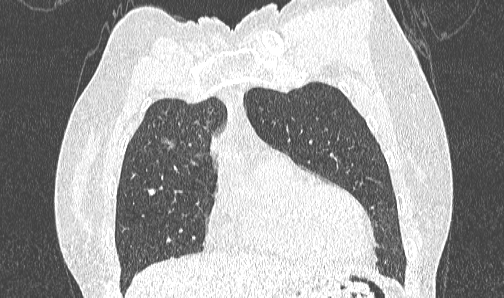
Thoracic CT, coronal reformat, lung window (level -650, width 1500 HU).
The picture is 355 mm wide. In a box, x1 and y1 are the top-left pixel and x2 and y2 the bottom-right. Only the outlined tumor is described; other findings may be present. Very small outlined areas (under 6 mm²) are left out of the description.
FINDINGS: A nodule is seen in the mid right lung, surrounded by aerated lung; it measures about 1.3 x 1.0 cm here. It lies within x1=161 y1=135 x2=175 y2=149.
Impression: Concerning for primary lung cancer.